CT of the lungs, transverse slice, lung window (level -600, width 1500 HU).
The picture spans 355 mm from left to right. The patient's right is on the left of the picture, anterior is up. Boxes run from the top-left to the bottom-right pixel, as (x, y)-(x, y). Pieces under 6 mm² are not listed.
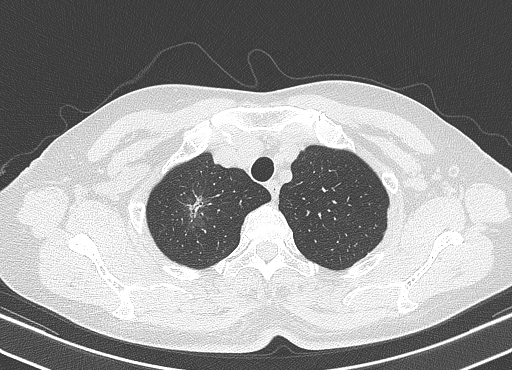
Findings: This slice shows a nodule within the upper right lung, with aerated lung around it, about 24 by 18 mm. Location on the image: (184, 195)-(216, 220).
IMPRESSION: Suspicious for primary lung cancer.